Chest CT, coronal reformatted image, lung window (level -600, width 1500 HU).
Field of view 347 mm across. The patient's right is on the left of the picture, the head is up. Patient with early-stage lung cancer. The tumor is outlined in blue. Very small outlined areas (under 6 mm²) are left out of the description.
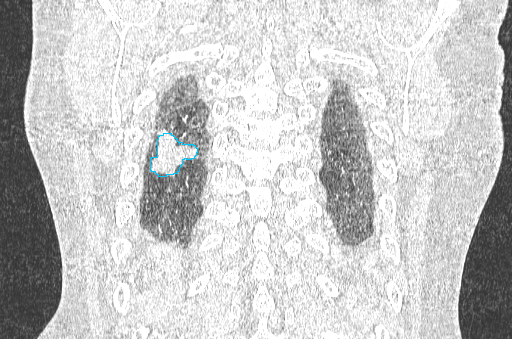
- Findings: This plane shows a solid mass in the right lung, surrounded by aerated lung, about 34 by 28 mm.
- Impression: In keeping with the known early-stage lung cancer.